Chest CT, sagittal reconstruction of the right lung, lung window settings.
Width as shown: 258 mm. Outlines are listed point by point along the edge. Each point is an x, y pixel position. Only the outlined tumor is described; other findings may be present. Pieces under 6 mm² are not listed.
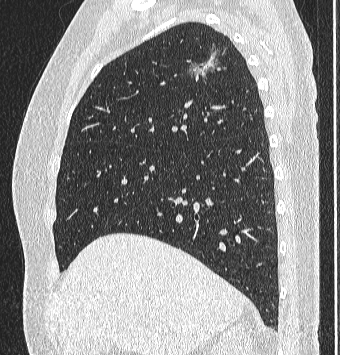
- Findings: Nodule in the upper right lung, surrounded by aerated lung, posteriorly, about 30 by 21 mm in this plane.
- Position: 213,45 218,47 217,56 221,59 224,65 223,69 218,74 211,73 209,77 200,77 199,75 198,77 195,77 189,71 189,64 191,62 199,63 201,59 208,57 211,54 211,50 211,52 213,52.
- Impression: Suspicious for primary lung cancer.